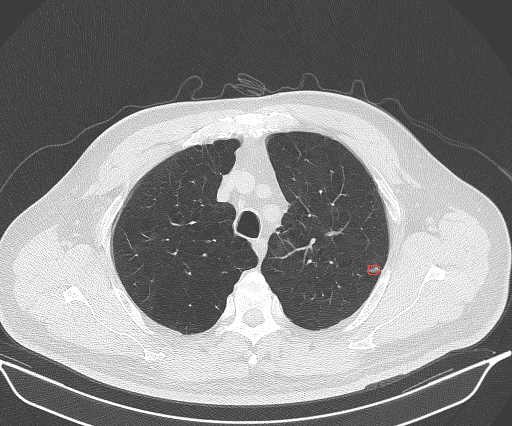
CT of the chest, axial image through the upper lungs, lung window (level -600, width 1600 HU).
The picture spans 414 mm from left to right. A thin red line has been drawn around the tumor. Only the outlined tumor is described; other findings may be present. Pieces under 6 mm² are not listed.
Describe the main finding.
This slice shows a nodule in the upper left lung, surrounded by aerated lung, about 10 by 8 mm. Primary lung cancer should be considered.